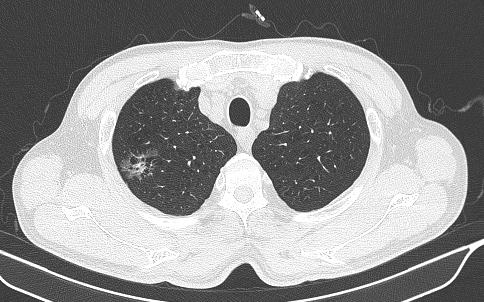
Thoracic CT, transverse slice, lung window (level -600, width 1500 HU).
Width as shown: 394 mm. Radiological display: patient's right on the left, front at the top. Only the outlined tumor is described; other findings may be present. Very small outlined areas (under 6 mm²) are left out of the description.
{"findings": "Mass in the upper right lung, surrounded by aerated lung, about 34 x 26 mm in this plane.", "impression": "Concerning for primary lung cancer."}